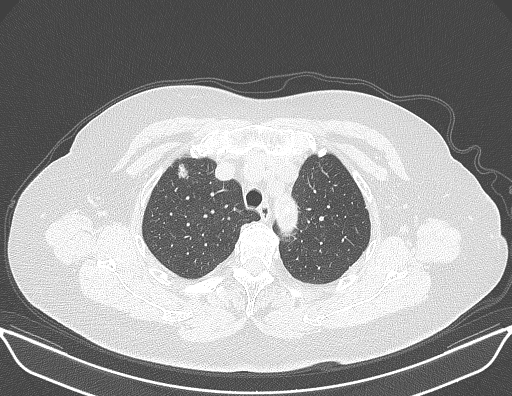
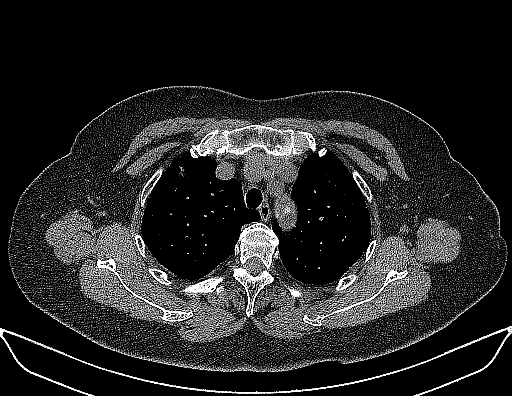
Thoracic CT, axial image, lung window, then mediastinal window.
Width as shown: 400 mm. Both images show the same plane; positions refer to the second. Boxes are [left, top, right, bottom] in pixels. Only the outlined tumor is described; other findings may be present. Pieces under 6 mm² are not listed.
{"findings": "This slice shows a nodule in the upper right lung, surrounded by aerated lung, anteriorly, about 15 x 11 mm.", "position": "It lies within [176, 163, 189, 180].", "impression": "Suspicious for primary lung cancer."}